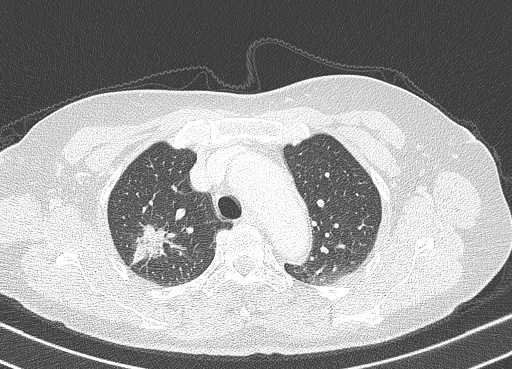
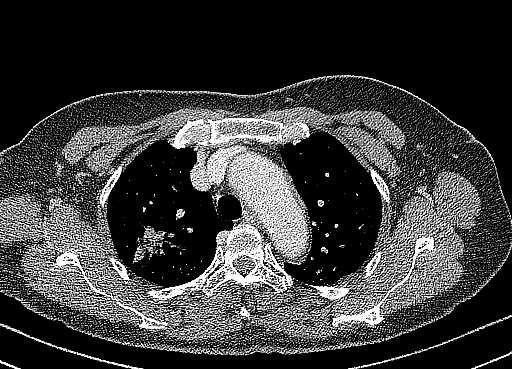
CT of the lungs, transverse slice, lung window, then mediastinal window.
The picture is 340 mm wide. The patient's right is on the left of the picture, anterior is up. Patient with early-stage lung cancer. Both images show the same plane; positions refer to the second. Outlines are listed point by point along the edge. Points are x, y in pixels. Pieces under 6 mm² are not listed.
Description: There is a solid mass in the upper right lung, surrounded by aerated lung, posteriorly, measuring about 33 by 22 mm on this slice. Its edge follows (147, 226) (157, 226) (165, 232) (170, 232) (171, 238) (169, 241) (172, 246) (170, 248) (164, 248) (163, 251) (153, 259) (150, 259) (146, 256) (143, 257) (137, 264) (134, 264) (133, 260) (136, 258) (134, 256) (135, 247) (139, 239) (144, 234) (144, 228).
Impression: This is the known early-stage lung cancer.